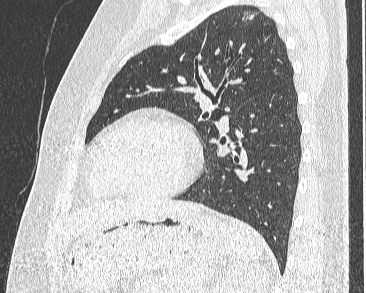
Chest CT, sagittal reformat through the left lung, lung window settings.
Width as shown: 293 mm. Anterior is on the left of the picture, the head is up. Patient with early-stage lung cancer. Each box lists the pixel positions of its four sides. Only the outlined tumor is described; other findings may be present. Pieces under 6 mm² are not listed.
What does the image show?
A nodule is seen within the upper left lung, with aerated lung around it; it measures about 16 x 15 mm here. In keeping with the known early-stage lung cancer.
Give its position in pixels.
Position: left=240, top=9, right=257, bottom=26.